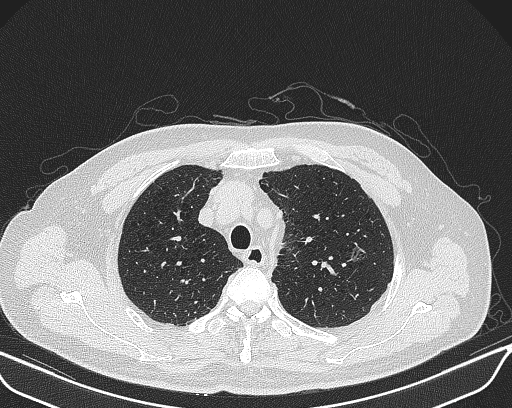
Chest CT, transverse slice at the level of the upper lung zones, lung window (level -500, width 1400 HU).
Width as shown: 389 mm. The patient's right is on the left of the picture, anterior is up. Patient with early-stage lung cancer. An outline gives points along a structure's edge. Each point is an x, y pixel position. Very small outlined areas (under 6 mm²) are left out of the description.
Nodule in the upper left lung, surrounded by aerated lung, about 1.4 x 1.2 cm in this plane. Outline: 354,247 358,248 362,247 365,251 364,258 362,260 357,259 353,261 348,255 348,252 350,250 352,251. In keeping with the known early-stage lung cancer.